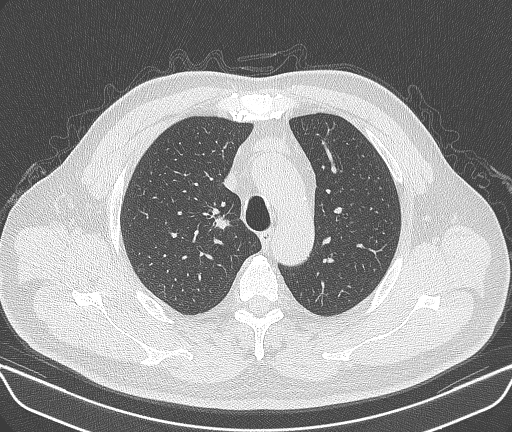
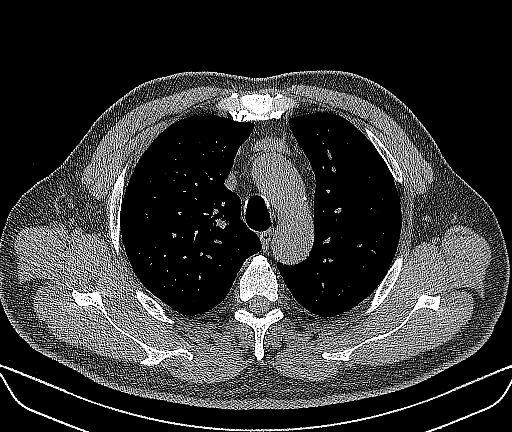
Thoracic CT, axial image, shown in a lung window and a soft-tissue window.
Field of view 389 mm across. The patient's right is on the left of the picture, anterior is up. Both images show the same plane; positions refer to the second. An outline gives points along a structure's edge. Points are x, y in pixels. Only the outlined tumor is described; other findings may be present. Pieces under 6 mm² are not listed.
- Findings: Solid nodule in the upper right lung, about 14 by 13 mm in this plane.
- Position: Its outline runs through (216, 213) (227, 218) (228, 226) (222, 229) (219, 227) (218, 228) (214, 227) (212, 225).
- Impression: Suspicious for primary lung cancer.